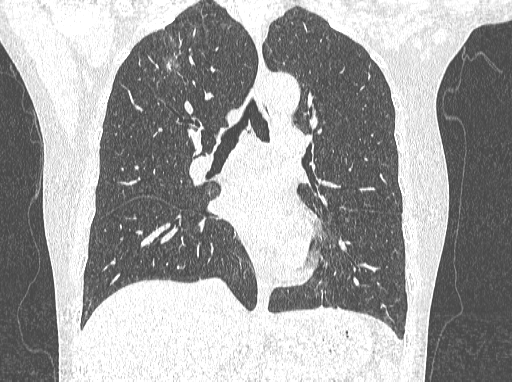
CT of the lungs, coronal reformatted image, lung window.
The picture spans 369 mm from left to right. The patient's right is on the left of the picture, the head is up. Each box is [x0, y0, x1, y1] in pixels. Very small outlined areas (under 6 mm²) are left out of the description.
Description: Two separate areas of tumor are outlined on this plane. The tumor lies within the upper right lung, with aerated lung around it. Part 1 measures about 1.1 x 1.0 cm. Part 2 measures about 6 by 5 mm. This plane passes near the tumor's edge. Part 1. Position: [164, 58, 177, 68]. Part 2. Its bounding box is [177, 44, 182, 50].